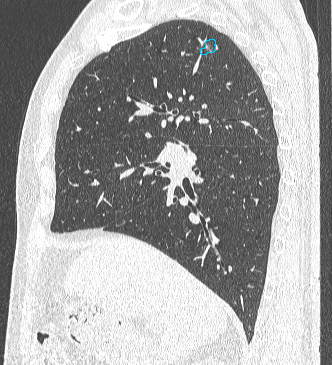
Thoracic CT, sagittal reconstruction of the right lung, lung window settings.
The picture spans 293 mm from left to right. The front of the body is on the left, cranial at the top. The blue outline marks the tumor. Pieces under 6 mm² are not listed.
- Findings: A nodule is seen within the upper right lung, with aerated lung around it, toward the back; it measures about 16 x 10 mm here.
- Impression: Suspicious for primary lung cancer.